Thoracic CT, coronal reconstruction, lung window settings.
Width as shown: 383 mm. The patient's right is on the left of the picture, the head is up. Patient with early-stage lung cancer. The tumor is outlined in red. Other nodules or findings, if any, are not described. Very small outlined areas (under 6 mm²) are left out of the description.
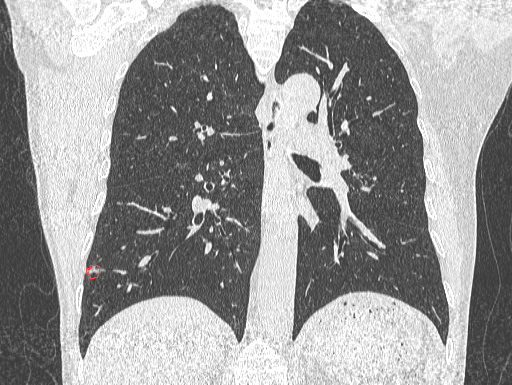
Description: There is a nodule in the lower right lung, measuring about 10 by 9 mm on this plane.
Conclusion: This is the known early-stage lung cancer.